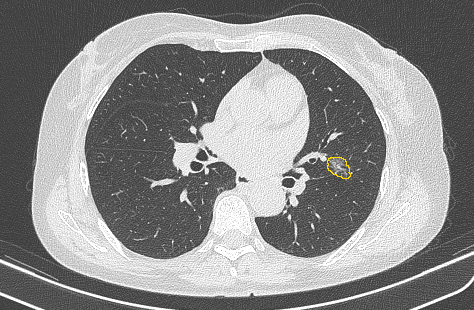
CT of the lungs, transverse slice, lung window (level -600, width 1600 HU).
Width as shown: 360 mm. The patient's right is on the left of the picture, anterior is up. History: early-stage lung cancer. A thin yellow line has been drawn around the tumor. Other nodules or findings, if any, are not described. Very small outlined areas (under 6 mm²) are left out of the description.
A nodule is seen within the left lung, with aerated lung around it; it measures about 20 x 13 mm here. This is the known early-stage lung cancer.